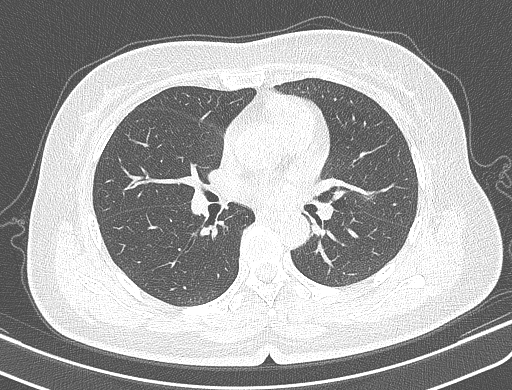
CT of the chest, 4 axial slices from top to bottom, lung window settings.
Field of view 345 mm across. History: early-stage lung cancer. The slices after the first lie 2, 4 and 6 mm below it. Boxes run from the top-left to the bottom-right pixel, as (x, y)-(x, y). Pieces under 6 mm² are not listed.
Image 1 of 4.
A nodule is seen in the mid left lung, surrounded by aerated lung; it measures about 11 by 10 mm here. It lies within (362, 191)-(376, 204).
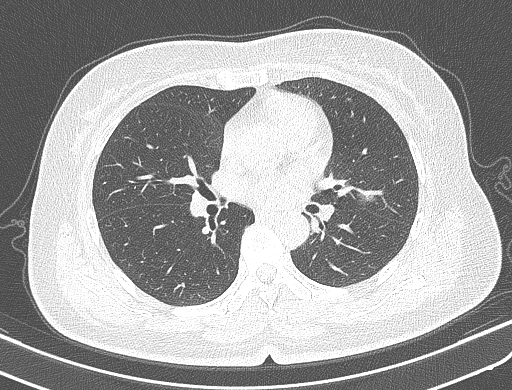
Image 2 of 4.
It measures about 14 x 13 mm on this slice. It lies within (356, 188)-(374, 207).
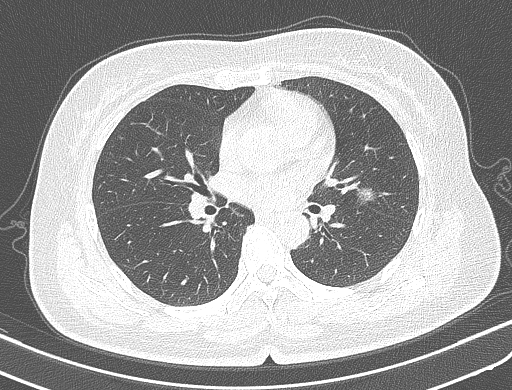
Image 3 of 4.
At this level it is about 14 by 13 mm. Its bounding box is (357, 187)-(375, 206).
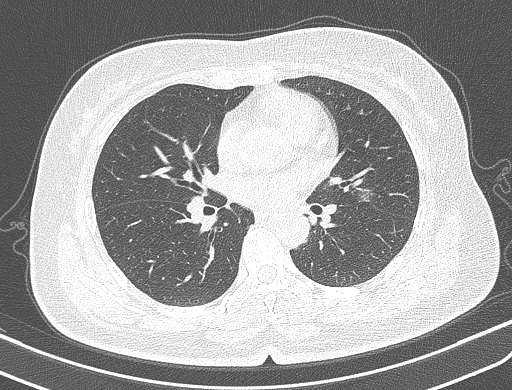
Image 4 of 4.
At this level it is about 14 by 11 mm. Its bounding box is (355, 188)-(375, 203).
Summary: The nodule measures 14 by 13 mm at its widest and spans 13 mm craniocaudally. In keeping with the known early-stage lung cancer.